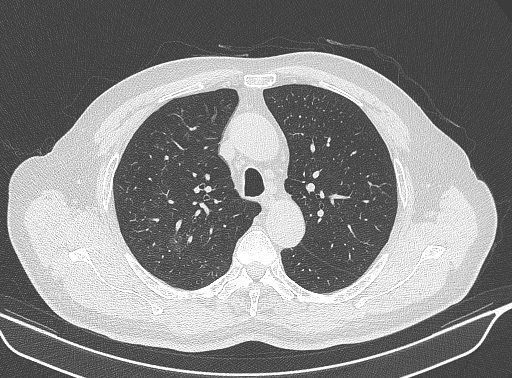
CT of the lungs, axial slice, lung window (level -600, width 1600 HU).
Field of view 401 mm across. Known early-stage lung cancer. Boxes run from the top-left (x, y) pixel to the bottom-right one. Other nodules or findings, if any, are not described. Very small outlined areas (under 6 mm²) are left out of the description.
Description: There is a nodule in the upper right lung, surrounded by aerated lung, posteriorly, measuring about 13 x 12 mm on this slice. Its bounding box is (170, 233) to (184, 247).
Conclusion: In keeping with the known early-stage lung cancer.